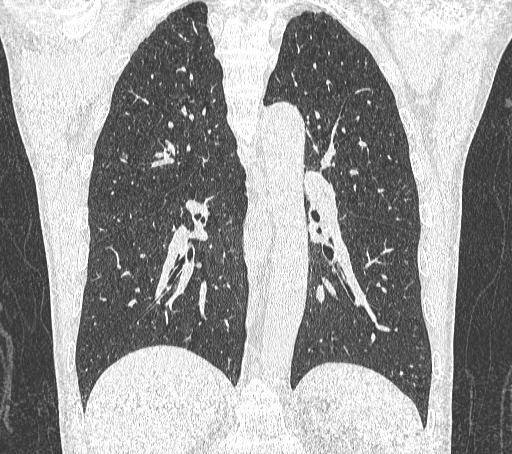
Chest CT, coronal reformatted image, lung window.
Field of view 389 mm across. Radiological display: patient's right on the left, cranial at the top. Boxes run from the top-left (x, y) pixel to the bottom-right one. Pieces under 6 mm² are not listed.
FINDINGS: This plane shows a nodule in the mid right lung, surrounded by aerated lung, about 10 by 8 mm. Only the margin of the tumor lies in this plane. It lies within (120, 149) to (129, 161).